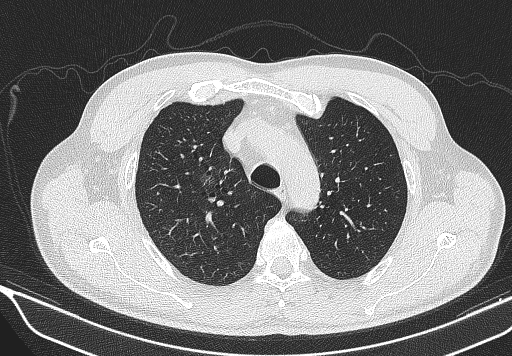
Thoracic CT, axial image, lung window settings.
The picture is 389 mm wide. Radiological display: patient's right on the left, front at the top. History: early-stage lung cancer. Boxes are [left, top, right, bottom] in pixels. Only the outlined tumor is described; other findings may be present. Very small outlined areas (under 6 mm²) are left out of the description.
On this image: There is a nodule within the upper right lung, with aerated lung around it, measuring about 1.4 x 1.3 cm on this slice. Position: [199, 166, 216, 181].
Summary: This is the known early-stage lung cancer.